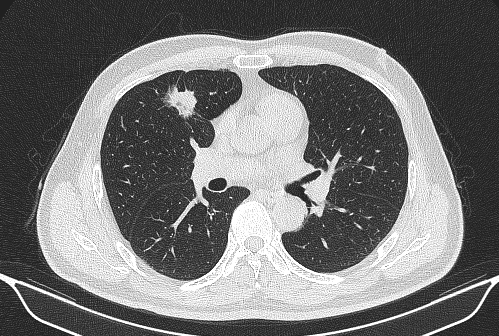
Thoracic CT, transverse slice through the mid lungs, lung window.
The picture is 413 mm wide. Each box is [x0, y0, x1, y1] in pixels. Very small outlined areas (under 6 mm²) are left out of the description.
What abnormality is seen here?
There is a solid nodule within the mid right lung, with aerated lung around it, anteriorly, measuring about 29 by 26 mm on this slice. Primary lung cancer should be considered.
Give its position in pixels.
Location on the image: [163, 88, 197, 117].